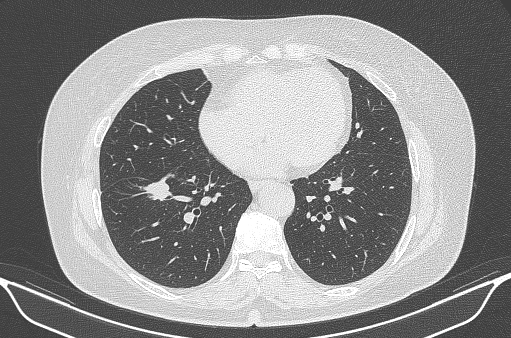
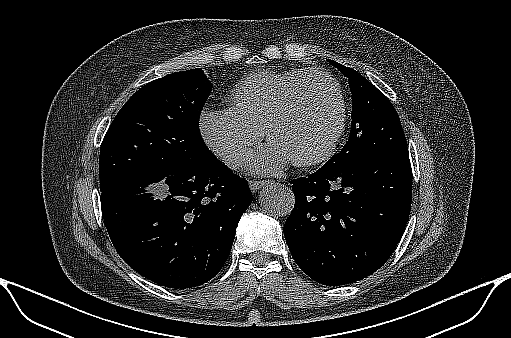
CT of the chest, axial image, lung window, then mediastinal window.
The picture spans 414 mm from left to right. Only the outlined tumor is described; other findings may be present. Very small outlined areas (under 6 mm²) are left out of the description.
On this image: This slice shows a nodule in the right lung, surrounded by aerated lung, about 23 by 20 mm.
Conclusion: Suspicious for primary lung cancer.